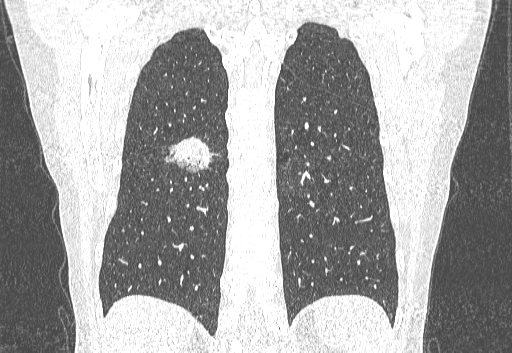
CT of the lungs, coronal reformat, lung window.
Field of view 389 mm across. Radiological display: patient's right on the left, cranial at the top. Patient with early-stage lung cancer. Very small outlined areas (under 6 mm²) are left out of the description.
Description: Solid mass within the mid right lung, about 38 by 29 mm in this plane.
Summary: This is the known early-stage lung cancer.